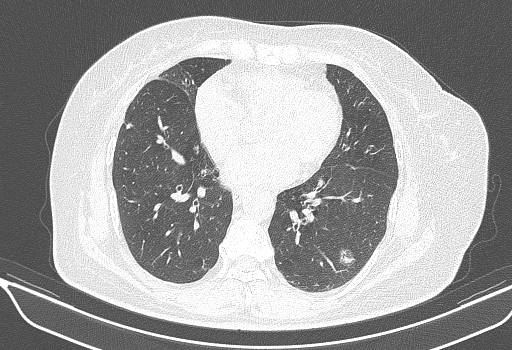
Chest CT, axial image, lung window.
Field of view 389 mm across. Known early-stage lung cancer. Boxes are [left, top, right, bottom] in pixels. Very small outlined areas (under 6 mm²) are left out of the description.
- Findings: A nodule is seen in the lower left lung, surrounded by aerated lung, posteriorly; it measures about 1.7 x 1.4 cm here.
- Position: It lies within [338, 248, 358, 266].
- Impression: In keeping with the known early-stage lung cancer.